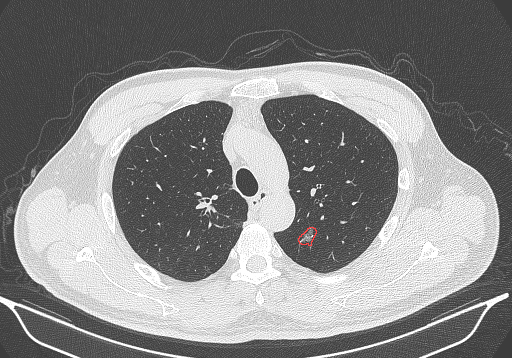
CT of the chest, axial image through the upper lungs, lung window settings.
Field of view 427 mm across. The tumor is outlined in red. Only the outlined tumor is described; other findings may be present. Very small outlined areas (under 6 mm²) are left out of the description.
A nodule is seen in the upper left lung, surrounded by aerated lung, posteriorly; it measures about 17 by 11 mm here. Suspicious for primary lung cancer.